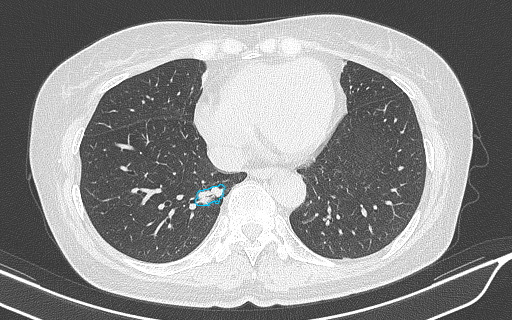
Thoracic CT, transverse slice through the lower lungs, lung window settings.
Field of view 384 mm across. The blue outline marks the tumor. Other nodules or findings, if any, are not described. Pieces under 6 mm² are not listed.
Description: Solid nodule within the lower right lung, about 2.4 x 1.4 cm in this plane.
Impression: Primary lung cancer should be considered.